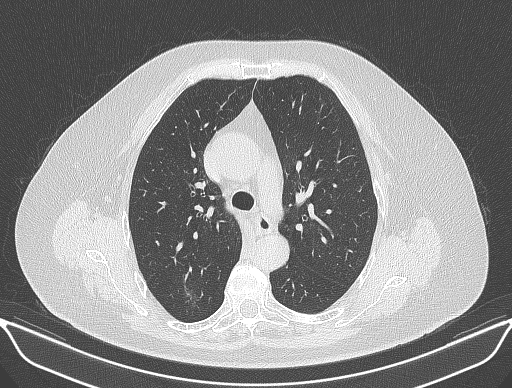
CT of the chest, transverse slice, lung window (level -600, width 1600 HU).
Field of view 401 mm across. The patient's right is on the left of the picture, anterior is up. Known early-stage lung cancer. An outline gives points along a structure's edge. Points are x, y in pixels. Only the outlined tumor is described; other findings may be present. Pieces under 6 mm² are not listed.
There is a nodule within the right lung, with aerated lung around it, posteriorly, measuring about 15 by 10 mm on this slice. Its edge follows (187, 287) (190, 289) (188, 292) (189, 293) (193, 291) (200, 298) (195, 303) (192, 301) (189, 302) (184, 298) (184, 294) (187, 292) (185, 289). In keeping with the known early-stage lung cancer.